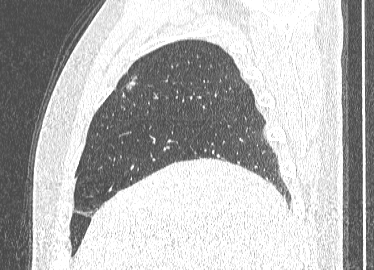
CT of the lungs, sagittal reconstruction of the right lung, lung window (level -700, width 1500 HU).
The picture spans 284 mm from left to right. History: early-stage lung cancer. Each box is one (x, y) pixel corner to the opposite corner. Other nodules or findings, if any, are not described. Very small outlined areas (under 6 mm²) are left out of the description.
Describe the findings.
A nodule is seen within the right lung, with aerated lung around it, toward the front; it measures about 11 x 6 mm here. This plane passes near the tumor's edge.
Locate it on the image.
Its bounding box is (127, 78) to (135, 89).